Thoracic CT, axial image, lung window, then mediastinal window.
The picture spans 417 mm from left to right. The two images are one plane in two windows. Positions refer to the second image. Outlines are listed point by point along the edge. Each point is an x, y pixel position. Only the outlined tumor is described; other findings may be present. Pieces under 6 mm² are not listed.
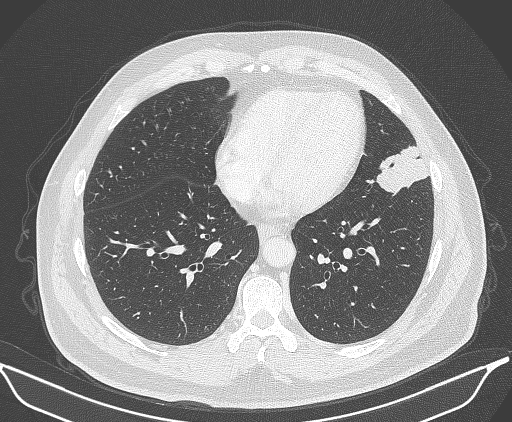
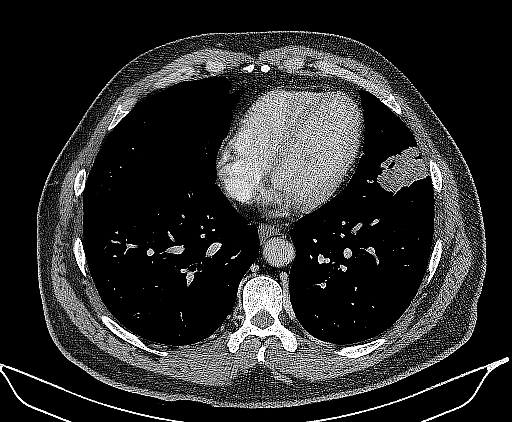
There is a solid mass within the left lung, measuring about 46 by 35 mm on this slice. It has a median density of about 25 HU. Its outline runs through 409,146 417,148 422,160 430,169 429,174 417,179 407,187 400,188 396,192 384,189 381,184 376,182 380,174 380,165 388,156 394,155 397,151. Suspicious for primary lung cancer.